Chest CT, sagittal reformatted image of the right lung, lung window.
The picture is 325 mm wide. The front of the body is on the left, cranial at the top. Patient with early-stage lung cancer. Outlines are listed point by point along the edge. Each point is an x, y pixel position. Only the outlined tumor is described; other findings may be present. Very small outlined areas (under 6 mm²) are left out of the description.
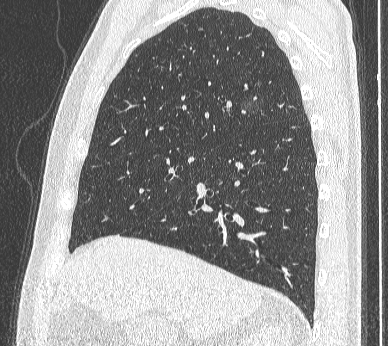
Findings: Pure ground-glass nodule within the right lung, with aerated lung around it, posteriorly, about 19 x 15 mm in this plane. Outline: 248,99 260,100 261,105 256,114 251,115 249,114 247,117 243,112 242,106 247,102.
IMPRESSION: This is the known early-stage lung cancer.